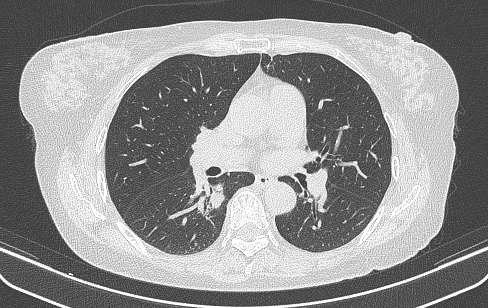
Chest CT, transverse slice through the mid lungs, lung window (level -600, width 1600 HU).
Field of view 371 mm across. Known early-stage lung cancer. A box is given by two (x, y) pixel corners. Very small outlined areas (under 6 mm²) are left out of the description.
On this image: Solid lesion in the mid right lung, toward the back, about 28 by 23 mm in this plane. Position: (196, 183)-(224, 214).
Summary: In keeping with the known early-stage lung cancer.